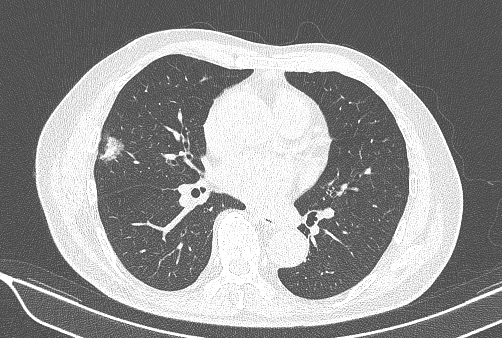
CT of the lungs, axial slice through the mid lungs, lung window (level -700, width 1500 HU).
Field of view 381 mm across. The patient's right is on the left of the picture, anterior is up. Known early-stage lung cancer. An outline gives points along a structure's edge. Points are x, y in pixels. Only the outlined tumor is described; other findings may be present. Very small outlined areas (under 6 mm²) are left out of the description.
Findings: There is a nodule in the mid right lung, surrounded by aerated lung, measuring about 20 x 17 mm on this slice. Outline: 111,136 115,137 122,144 123,147 113,160 110,160 108,158 103,159 101,158 100,155 107,148 106,144 109,141 108,140 109,137.
IMPRESSION: This is the known early-stage lung cancer.